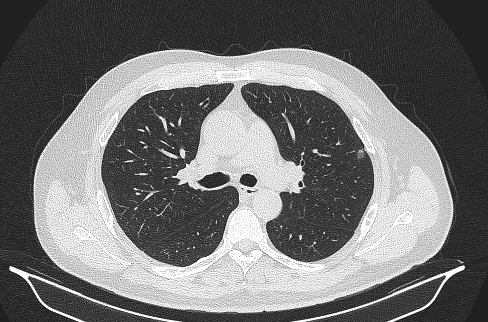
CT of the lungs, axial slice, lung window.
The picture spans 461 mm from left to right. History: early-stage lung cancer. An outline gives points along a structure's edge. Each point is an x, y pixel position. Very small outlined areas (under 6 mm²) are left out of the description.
Description: This slice shows a nodule in the left lung, about 12 x 8 mm. Outline: 358,149 361,149 364,152 365,157 362,160 359,159 357,156 357,150.
Conclusion: This is the known early-stage lung cancer.